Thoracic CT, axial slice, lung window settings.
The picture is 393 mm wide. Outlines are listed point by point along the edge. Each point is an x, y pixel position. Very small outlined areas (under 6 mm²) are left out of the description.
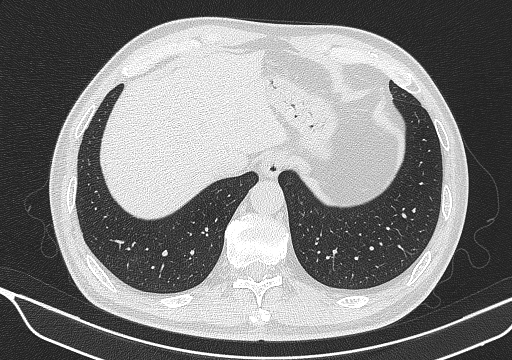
Nodule within the lower right lung, with aerated lung around it, toward the back, about 9 by 7 mm in this plane. Its edge follows 131,257 138,257 138,260 135,262 135,265 130,264. Suspicious for primary lung cancer.